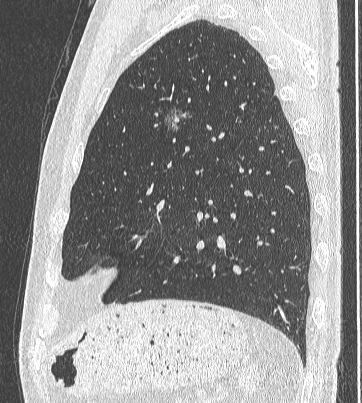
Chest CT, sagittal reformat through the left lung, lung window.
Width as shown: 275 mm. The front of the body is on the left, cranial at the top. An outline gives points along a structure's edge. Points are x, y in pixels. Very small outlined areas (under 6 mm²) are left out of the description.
{"findings": "Nodule within the left lung, with aerated lung around it, about 19 by 15 mm in this plane.", "position": "(170, 109) (179, 109) (180, 112) (186, 112) (186, 117) (182, 118) (181, 121) (177, 125) (177, 127) (168, 127) (166, 123) (166, 117) (169, 114).", "impression": "Concerning for primary lung cancer."}